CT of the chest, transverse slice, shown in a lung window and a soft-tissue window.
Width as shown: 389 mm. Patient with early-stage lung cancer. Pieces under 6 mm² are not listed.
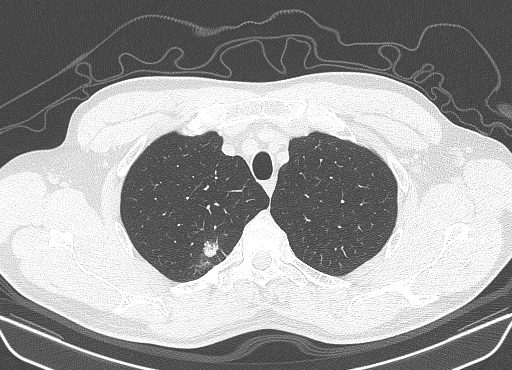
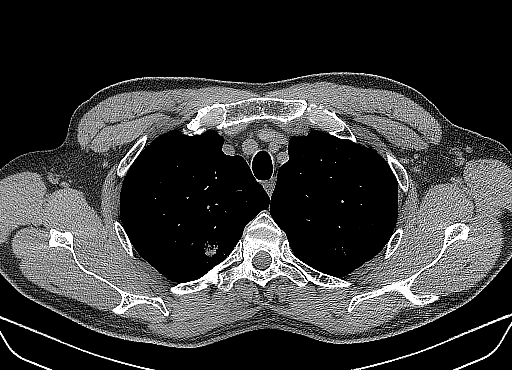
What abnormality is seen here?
Nodule in the upper right lung, posteriorly, about 1.6 x 1.1 cm in this plane. In keeping with the known early-stage lung cancer.